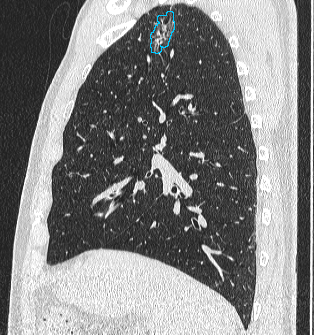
CT of the lungs, sagittal reconstruction of the right lung, lung window (level -500, width 1400 HU).
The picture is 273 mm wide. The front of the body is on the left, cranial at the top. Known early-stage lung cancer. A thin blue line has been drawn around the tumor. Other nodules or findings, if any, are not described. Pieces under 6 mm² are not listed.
On this image: There is a nodule within the upper right lung, with aerated lung around it, measuring about 3.9 x 1.8 cm on this plane.
Summary: In keeping with the known early-stage lung cancer.